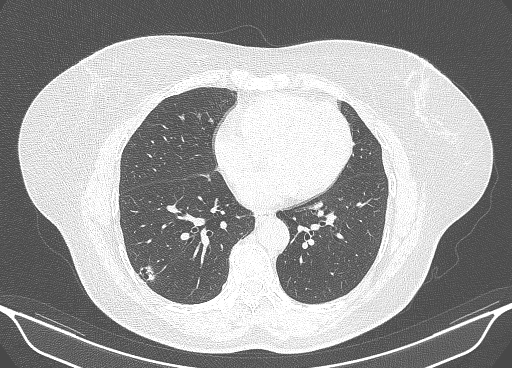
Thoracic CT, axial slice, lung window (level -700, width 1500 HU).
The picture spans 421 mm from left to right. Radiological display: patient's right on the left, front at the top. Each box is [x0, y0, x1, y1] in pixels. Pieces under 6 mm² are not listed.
Nodule in the right lung, posteriorly, about 16 by 13 mm in this plane. Position: [140, 265, 157, 281]. Suspicious for primary lung cancer.